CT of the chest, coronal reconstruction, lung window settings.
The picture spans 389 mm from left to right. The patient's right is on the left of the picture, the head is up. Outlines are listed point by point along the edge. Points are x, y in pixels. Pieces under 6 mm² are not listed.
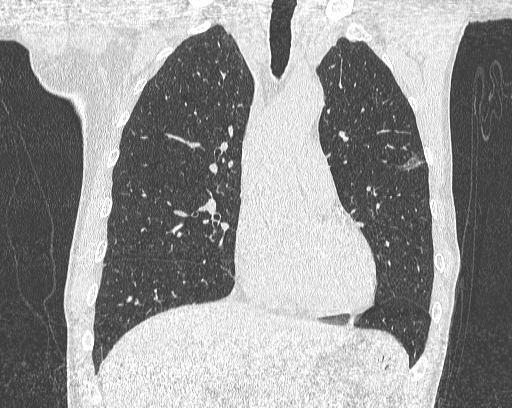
FINDINGS: Nodule in the mid left lung, surrounded by aerated lung, about 17 x 12 mm in this plane. Outline: (414, 153) (420, 154) (421, 165) (414, 166) (411, 168) (411, 170) (407, 171) (405, 170) (404, 162).
IMPRESSION: Suspicious for primary lung cancer.